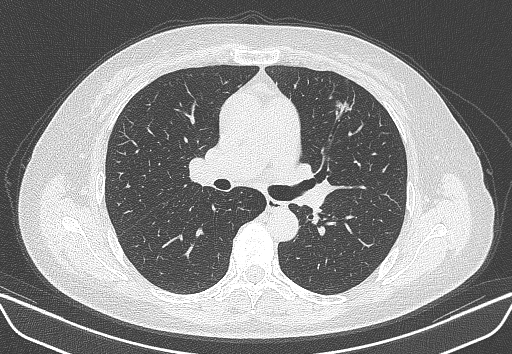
Thoracic CT, axial slice at the level of the middle lung zones, lung window.
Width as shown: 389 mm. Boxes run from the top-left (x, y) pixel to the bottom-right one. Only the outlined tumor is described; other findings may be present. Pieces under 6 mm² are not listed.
Nodule within the mid left lung, with aerated lung around it, anteriorly, about 16 x 15 mm in this plane. Position: (335, 99) to (353, 116). Concerning for primary lung cancer.